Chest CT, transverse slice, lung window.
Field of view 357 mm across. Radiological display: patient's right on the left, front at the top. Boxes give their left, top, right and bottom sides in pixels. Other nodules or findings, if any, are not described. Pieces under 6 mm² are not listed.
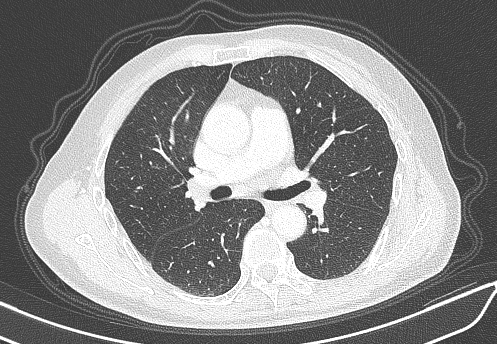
This slice shows a lesion within the mid right lung, with aerated lung around it, about 4 by 4 mm. This slice lies near the lower end of the tumor. Its bounding box is left=156, top=146, right=159, bottom=149.